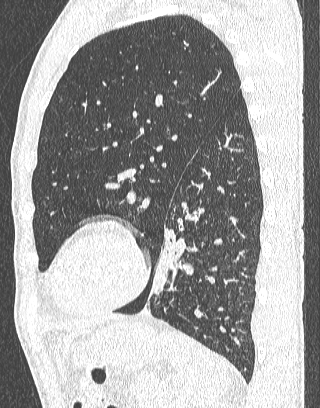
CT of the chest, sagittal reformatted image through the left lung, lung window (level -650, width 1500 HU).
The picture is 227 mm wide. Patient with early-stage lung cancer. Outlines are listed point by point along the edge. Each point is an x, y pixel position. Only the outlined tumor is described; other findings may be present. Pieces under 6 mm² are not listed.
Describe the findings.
A lesion is seen within the lower left lung; it measures about 19 x 11 mm here. Only the margin of the tumor lies in this plane.
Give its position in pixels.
Its edge follows (161, 257) (168, 257) (169, 259) (174, 260) (169, 268) (164, 270) (164, 275) (162, 278) (158, 279) (156, 276) (154, 266).